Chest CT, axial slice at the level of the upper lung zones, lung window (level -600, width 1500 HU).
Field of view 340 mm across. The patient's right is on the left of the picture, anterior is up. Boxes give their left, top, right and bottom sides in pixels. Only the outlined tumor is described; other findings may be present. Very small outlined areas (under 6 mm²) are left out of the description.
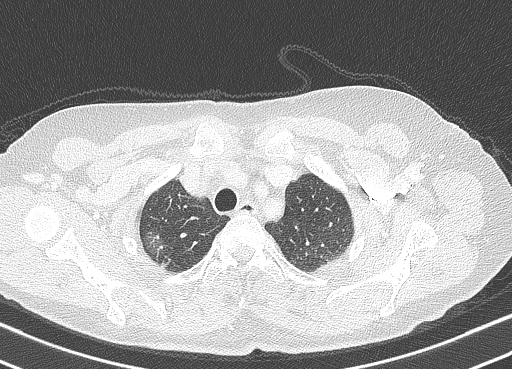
Description: This slice shows a lesion within the upper right lung, with aerated lung around it, about 13 x 5 mm. The tumor is larger on the slices below. Position: left=153, top=230, right=159, bottom=249.